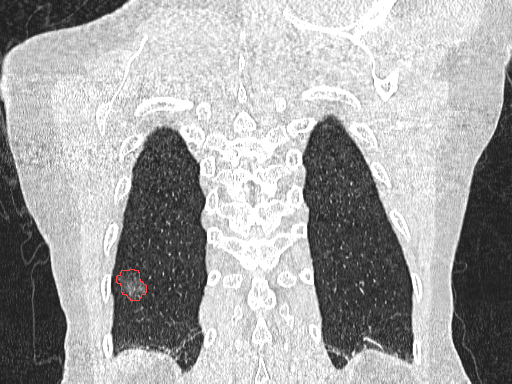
Thoracic CT, coronal reformatted image, lung window settings.
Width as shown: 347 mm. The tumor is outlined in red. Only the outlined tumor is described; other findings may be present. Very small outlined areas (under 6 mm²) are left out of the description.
Pure ground-glass nodule in the lower right lung, surrounded by aerated lung, about 22 by 16 mm in this plane. Suspicious for primary lung cancer.